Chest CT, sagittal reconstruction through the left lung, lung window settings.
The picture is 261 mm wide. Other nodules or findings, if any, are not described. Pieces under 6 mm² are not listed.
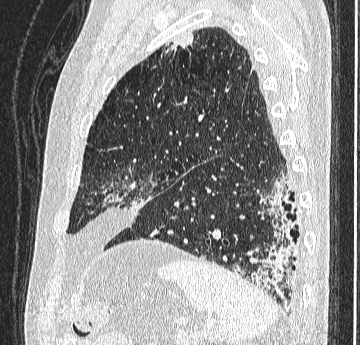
Description: Solid nodule within the upper left lung, about 21 x 14 mm in this plane.
Impression: Concerning for primary lung cancer.